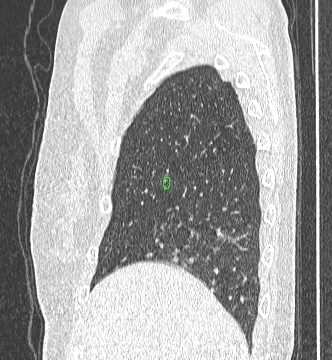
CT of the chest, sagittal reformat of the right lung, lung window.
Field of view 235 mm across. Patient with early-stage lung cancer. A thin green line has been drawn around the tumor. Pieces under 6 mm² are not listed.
Description: There is a nodule within the right lung, with aerated lung around it, measuring about 7 by 4 mm on this plane. This plane passes near the tumor's edge.